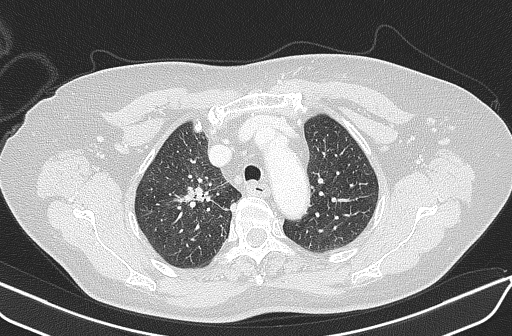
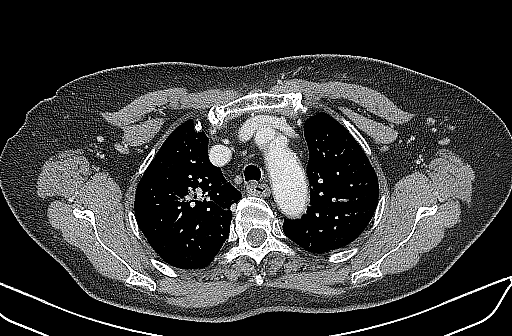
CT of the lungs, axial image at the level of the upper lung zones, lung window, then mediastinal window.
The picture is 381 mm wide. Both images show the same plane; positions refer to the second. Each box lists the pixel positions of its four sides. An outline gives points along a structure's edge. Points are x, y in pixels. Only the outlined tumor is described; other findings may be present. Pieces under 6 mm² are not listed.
{"findings": "Two separate areas of tumor are outlined on this slice. The tumor lies in the upper right lung, surrounded by aerated lung. Part 1 measures about 1.8 x 1.4 cm. Part 2 measures about 5 by 5 mm. This slice lies near the lower end of the tumor.", "position": "Part 1. Its outline runs through (189, 187) (201, 188) (205, 193) (207, 199) (203, 203) (199, 201) (195, 202) (185, 201) (184, 194) (187, 188). Part 2. Its bounding box is left=175, top=196, right=181, bottom=202."}